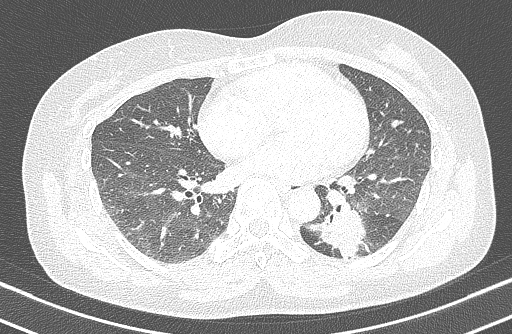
Thoracic CT, transverse slice through the lower lungs, lung window settings.
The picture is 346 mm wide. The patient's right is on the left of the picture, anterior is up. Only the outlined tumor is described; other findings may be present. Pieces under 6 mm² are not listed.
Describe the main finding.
A solid mass is seen within the lower left lung, posteriorly; it measures about 30 by 28 mm here. Suspicious for primary lung cancer.